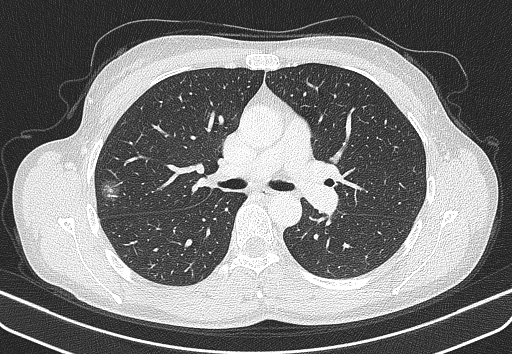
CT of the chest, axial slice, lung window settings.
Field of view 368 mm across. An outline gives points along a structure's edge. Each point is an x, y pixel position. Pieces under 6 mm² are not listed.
Nodule in the mid right lung, surrounded by aerated lung, about 16 by 16 mm in this plane. Its edge follows (114, 180) (117, 181) (118, 183) (117, 187) (120, 192) (116, 200) (108, 200) (107, 198) (104, 198) (100, 188) (103, 183) (107, 181) (111, 182). Primary lung cancer should be considered.